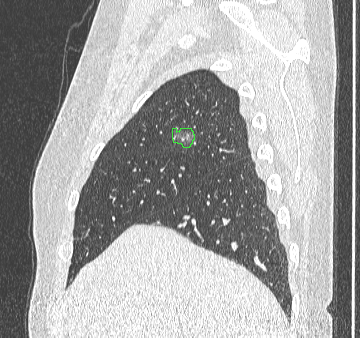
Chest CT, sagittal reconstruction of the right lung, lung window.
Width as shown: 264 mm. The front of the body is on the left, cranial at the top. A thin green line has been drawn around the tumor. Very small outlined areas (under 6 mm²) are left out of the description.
Nodule in the mid right lung, surrounded by aerated lung, about 17 x 15 mm in this plane. Primary lung cancer should be considered.